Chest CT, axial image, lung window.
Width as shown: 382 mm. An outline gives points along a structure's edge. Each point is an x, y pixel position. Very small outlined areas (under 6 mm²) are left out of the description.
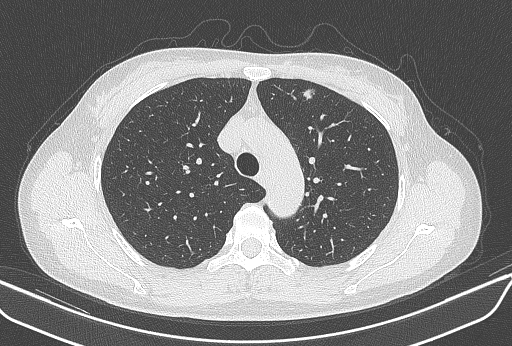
Description: This slice shows a nodule in the upper left lung, surrounded by aerated lung, anteriorly, about 11 by 9 mm. Its outline runs through 309,88 312,89 315,94 311,100 308,101 304,96 304,92.
Impression: Concerning for primary lung cancer.